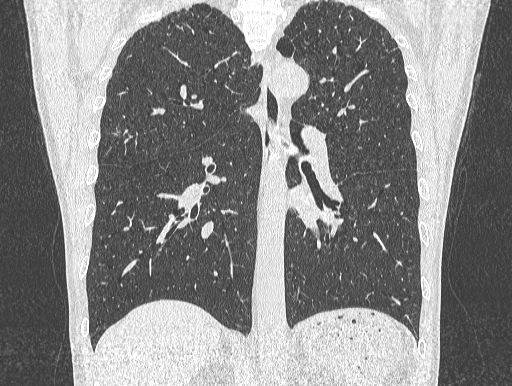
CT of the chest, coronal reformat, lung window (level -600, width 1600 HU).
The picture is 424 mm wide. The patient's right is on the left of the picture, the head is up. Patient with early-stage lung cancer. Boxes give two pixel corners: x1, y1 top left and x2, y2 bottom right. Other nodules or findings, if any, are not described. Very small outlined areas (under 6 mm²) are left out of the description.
FINDINGS: A nodule is seen within the mid right lung, with aerated lung around it; it measures about 1.2 x 1.0 cm here. Position: x1=115 y1=126 x2=127 y2=138.
IMPRESSION: This is the known early-stage lung cancer.